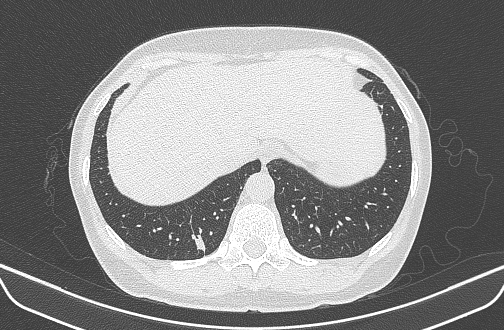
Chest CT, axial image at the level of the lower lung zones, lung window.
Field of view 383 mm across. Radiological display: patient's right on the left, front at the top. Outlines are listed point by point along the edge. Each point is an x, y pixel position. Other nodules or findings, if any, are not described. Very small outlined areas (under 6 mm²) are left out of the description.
A nodule is seen within the lower right lung, with aerated lung around it, toward the back; it measures about 11 x 8 mm here. The tumor is larger on the slices above. Its edge follows (197, 236) (200, 236) (203, 239) (202, 249) (197, 248) (196, 244).